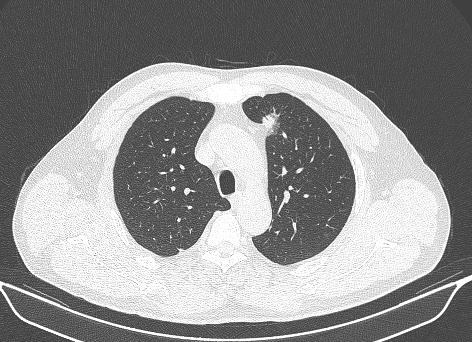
CT of the chest, transverse slice at the level of the upper lung zones, lung window (level -650, width 1500 HU).
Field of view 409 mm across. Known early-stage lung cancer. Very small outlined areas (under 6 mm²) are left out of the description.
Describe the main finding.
Nodule in the upper left lung, anteriorly, about 2.2 x 2.0 cm in this plane. In keeping with the known early-stage lung cancer.